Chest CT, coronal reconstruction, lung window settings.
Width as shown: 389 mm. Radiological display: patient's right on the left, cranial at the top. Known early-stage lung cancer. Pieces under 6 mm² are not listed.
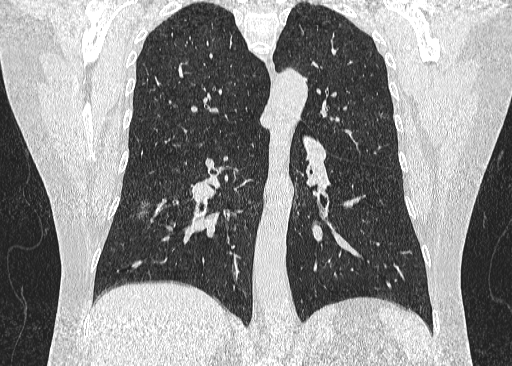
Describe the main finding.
There is a nodule within the right lung, with aerated lung around it, measuring about 1.9 x 1.1 cm on this plane. In keeping with the known early-stage lung cancer.